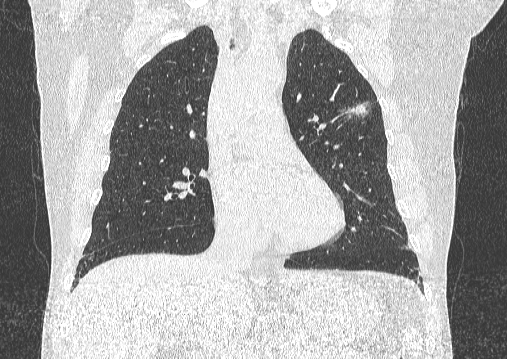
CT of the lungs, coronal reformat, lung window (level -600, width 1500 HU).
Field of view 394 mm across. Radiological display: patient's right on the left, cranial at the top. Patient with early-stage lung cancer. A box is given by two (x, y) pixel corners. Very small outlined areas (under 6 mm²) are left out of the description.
Description: A lesion is seen in the left lung, surrounded by aerated lung; it measures about 27 by 20 mm here. Its bounding box is (340, 100)-(373, 121).
Summary: In keeping with the known early-stage lung cancer.